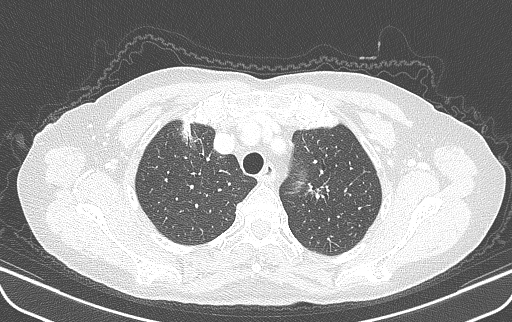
CT of the chest, axial image at the level of the upper lung zones, lung window settings.
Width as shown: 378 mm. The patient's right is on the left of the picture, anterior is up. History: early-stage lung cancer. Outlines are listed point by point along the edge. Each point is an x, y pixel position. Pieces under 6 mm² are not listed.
- Findings: This slice shows a lesion in the upper right lung, toward the front, about 14 by 9 mm. This slice lies near the upper end of the tumor.
- Position: Its outline runs through 188,121 191,123 190,125 191,137 189,139 182,133 180,129.